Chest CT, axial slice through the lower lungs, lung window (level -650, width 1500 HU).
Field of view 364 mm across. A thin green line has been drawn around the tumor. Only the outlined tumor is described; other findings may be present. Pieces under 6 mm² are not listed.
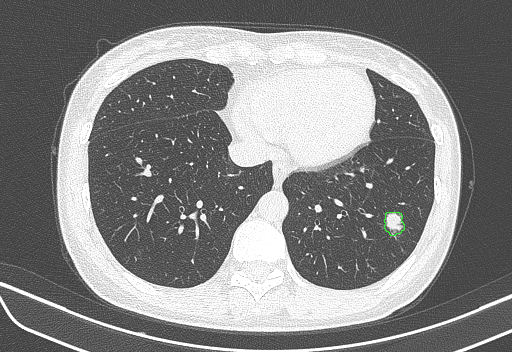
A solid nodule is seen within the lower left lung, with aerated lung around it, toward the back; it measures about 1.7 x 1.5 cm here. Concerning for primary lung cancer.